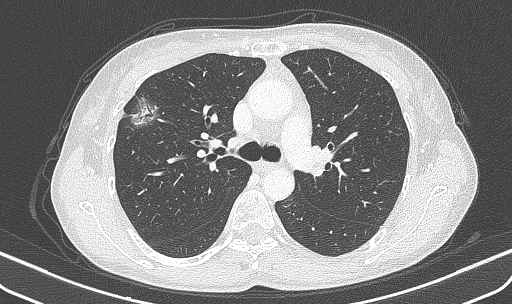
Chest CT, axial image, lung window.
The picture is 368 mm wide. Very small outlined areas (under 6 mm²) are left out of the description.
Nodule in the right lung, surrounded by aerated lung, about 2.6 x 2.0 cm in this plane. Suspicious for primary lung cancer.